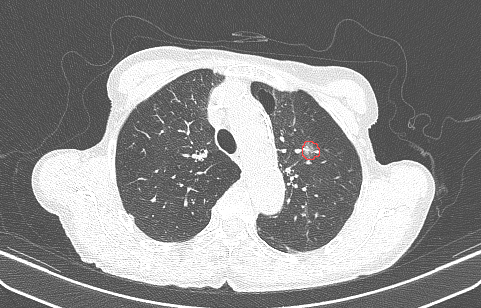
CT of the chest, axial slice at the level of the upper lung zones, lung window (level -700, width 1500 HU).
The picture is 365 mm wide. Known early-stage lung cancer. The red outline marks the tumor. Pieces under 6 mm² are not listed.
There is a nodule in the upper left lung, surrounded by aerated lung, measuring about 14 by 13 mm on this slice. This is the known early-stage lung cancer.